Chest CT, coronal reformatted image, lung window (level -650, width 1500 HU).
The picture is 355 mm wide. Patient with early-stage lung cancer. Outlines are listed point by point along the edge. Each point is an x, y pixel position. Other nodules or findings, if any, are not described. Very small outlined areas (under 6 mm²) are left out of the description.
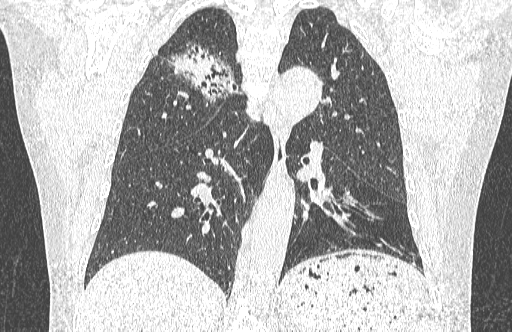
- Findings: A solid mass is seen in the upper right lung; it measures about 5.0 x 3.5 cm here.
- Position: 190,45 211,50 213,56 218,52 223,67 231,68 236,75 233,96 228,94 215,103 209,103 201,96 198,88 191,86 189,78 183,80 173,77 170,63 178,60 180,52 186,53.
- Impression: This is the known early-stage lung cancer.